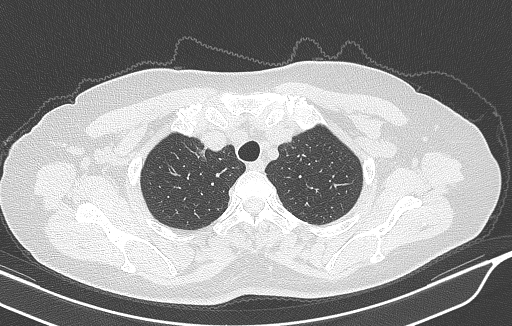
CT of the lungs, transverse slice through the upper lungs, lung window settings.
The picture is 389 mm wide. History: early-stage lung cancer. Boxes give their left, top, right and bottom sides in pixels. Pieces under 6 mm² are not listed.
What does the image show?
A nodule is seen in the upper right lung, surrounded by aerated lung; it measures about 11 x 8 mm here. This is the known early-stage lung cancer.
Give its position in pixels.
Position: left=197, top=150, right=207, bottom=161.